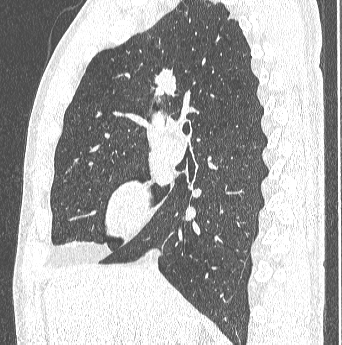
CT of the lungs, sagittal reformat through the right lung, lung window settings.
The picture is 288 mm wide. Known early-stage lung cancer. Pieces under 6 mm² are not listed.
Findings: This plane shows a solid nodule within the upper right lung, with aerated lung around it, about 2.5 x 2.2 cm.
IMPRESSION: This is the known early-stage lung cancer.